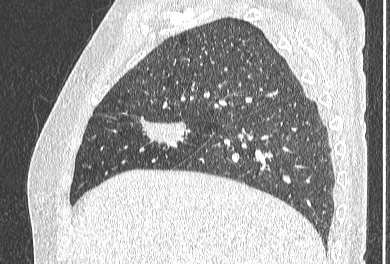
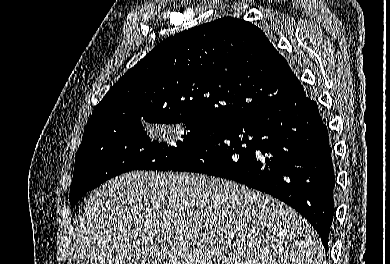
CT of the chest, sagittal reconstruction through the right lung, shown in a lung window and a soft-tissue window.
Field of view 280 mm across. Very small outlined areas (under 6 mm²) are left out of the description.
Description: There is a solid mass in the mid right lung, surrounded by aerated lung, measuring about 3.5 x 2.4 cm on this plane. It has a median attenuation of about 10 HU.
Conclusion: Primary lung cancer should be considered.